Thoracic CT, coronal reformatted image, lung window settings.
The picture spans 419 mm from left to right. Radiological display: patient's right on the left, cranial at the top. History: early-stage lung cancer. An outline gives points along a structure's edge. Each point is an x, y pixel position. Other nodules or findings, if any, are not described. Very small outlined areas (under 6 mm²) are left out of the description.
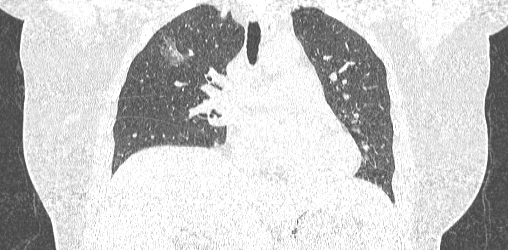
A nodule is seen in the upper right lung, surrounded by aerated lung; it measures about 28 by 22 mm here. Outline: (169, 36) (172, 36) (175, 39) (175, 44) (177, 46) (177, 48) (186, 52) (187, 56) (189, 57) (189, 60) (186, 61) (184, 63) (184, 65) (180, 67) (170, 66) (169, 62) (165, 61) (164, 56) (161, 54) (162, 42) (168, 38). In keeping with the known early-stage lung cancer.